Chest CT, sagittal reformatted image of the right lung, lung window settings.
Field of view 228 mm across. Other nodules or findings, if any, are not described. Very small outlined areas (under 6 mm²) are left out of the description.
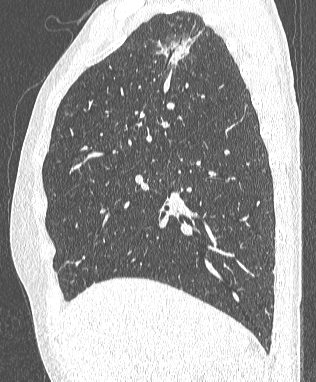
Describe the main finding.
Mass in the upper right lung, surrounded by aerated lung, about 31 x 24 mm in this plane. Suspicious for primary lung cancer.